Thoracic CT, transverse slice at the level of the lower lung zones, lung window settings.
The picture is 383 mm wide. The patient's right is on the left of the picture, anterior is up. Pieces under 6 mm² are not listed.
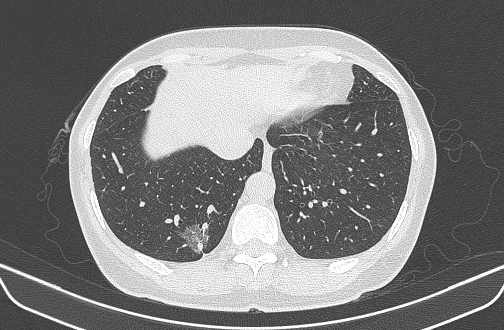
On this image: There is a nodule in the lower right lung, toward the back, measuring about 28 by 26 mm on this slice.
IMPRESSION: Suspicious for primary lung cancer.